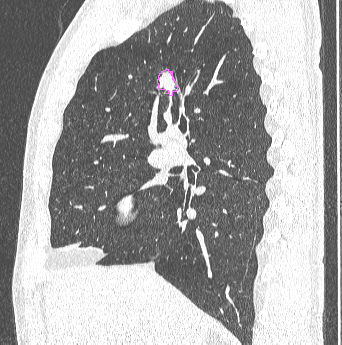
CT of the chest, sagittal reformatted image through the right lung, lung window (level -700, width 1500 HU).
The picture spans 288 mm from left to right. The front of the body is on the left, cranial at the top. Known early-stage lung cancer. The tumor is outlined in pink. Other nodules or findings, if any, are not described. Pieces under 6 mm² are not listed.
Description: Solid nodule within the upper right lung, with aerated lung around it, about 22 by 15 mm in this plane.
Conclusion: This is the known early-stage lung cancer.